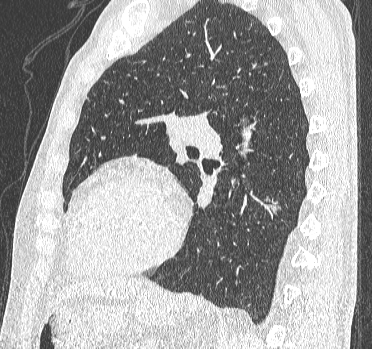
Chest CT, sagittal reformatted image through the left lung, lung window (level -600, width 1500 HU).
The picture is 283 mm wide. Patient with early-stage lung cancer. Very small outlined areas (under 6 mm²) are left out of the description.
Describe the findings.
A nodule is seen in the lower left lung, toward the back; it measures about 17 x 14 mm here. This is the known early-stage lung cancer.